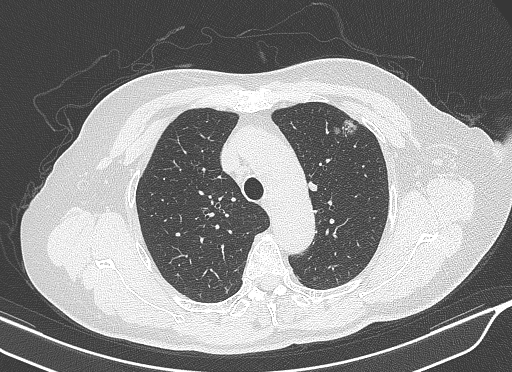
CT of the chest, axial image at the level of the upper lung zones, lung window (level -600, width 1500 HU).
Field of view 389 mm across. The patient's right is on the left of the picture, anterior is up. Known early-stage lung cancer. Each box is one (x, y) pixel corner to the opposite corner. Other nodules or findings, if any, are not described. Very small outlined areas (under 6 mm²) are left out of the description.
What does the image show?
Nodule within the upper left lung, with aerated lung around it, toward the front, about 18 by 15 mm in this plane. This is the known early-stage lung cancer.
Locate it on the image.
It lies within (334, 120) to (357, 139).